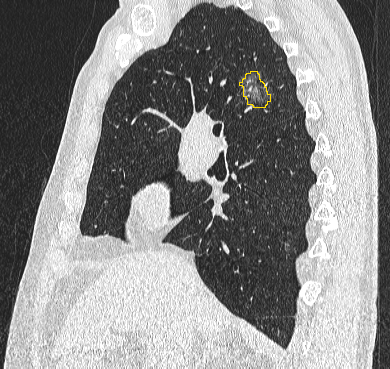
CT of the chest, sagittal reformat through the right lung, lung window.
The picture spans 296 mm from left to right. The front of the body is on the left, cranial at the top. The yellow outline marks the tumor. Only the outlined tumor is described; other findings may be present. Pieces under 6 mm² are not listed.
- Findings: There is a nodule in the upper right lung, toward the back, measuring about 28 x 18 mm on this plane.
- Impression: Primary lung cancer should be considered.